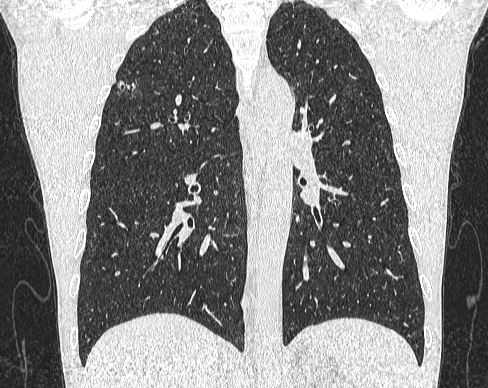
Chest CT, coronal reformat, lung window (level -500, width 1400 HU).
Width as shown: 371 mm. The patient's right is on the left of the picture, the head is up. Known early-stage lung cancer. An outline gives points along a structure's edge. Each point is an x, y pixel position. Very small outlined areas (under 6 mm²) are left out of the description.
Findings: There is a nodule within the upper right lung, with aerated lung around it, measuring about 1.8 x 1.4 cm on this plane. Its edge follows 121,76 129,76 130,78 135,79 136,82 139,83 139,89 137,92 131,92 129,94 126,91 123,92 121,90 118,90 118,79.
Summary: This is the known early-stage lung cancer.